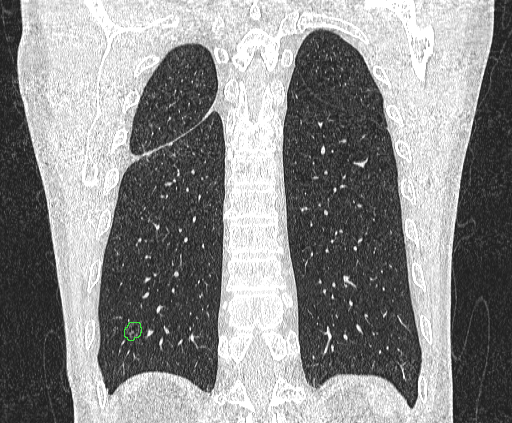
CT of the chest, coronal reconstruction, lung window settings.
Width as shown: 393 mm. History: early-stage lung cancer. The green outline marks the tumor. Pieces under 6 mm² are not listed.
Pure ground-glass nodule within the lower right lung, with aerated lung around it, about 15 x 12 mm in this plane. This is the known early-stage lung cancer.